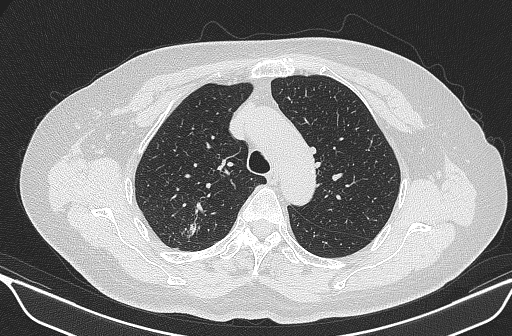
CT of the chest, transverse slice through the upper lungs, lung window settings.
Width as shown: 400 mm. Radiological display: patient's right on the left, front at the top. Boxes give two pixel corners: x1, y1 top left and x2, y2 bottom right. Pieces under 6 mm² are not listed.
On this image: The outlined tumor is cut in three separate parts on this slice. The tumor lies in the upper right lung, surrounded by aerated lung, posteriorly. Part 1 measures about 4 x 3 mm. Part 2 measures about 4 x 3 mm. Part 3 measures about 4 x 3 mm. This slice lies near the lower end of the tumor. Part 1. Position: x1=186 y1=234 x2=189 y2=236. Part 2. It lies within x1=189 y1=229 x2=192 y2=231. Part 3. It lies within x1=191 y1=225 x2=194 y2=227.